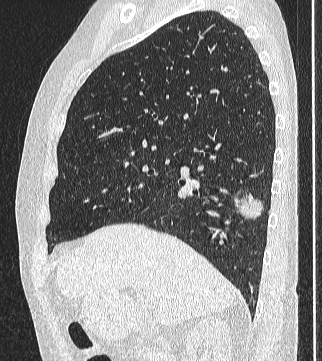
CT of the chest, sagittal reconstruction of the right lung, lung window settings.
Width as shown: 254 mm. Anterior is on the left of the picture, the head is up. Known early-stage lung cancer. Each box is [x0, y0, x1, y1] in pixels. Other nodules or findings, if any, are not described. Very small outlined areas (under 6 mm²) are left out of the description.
There is a nodule in the lower right lung, surrounded by aerated lung, toward the back, measuring about 24 x 21 mm on this plane. Position: [235, 194, 264, 218]. This is the known early-stage lung cancer.